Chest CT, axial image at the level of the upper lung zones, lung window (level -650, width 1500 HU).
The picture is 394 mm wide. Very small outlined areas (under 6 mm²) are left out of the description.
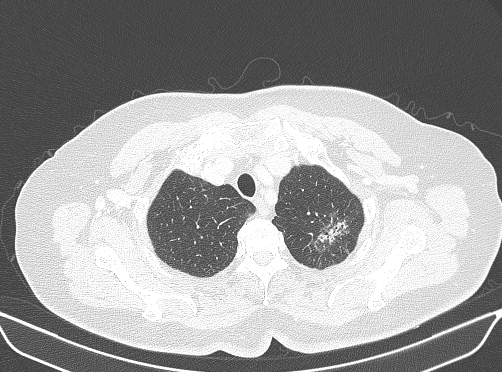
FINDINGS: This slice shows a mass within the upper left lung, with aerated lung around it, about 34 by 32 mm.
IMPRESSION: Primary lung cancer should be considered.